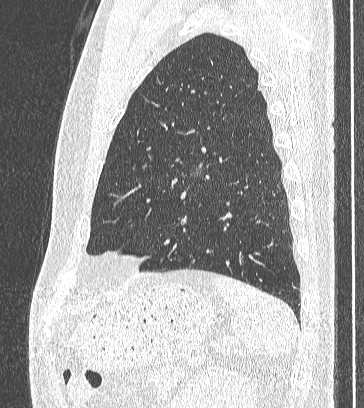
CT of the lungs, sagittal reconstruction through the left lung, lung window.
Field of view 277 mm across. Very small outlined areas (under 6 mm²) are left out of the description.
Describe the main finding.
A ground-glass nodule is seen within the mid left lung, with aerated lung around it; it measures about 1.5 x 1.2 cm here. Suspicious for primary lung cancer.